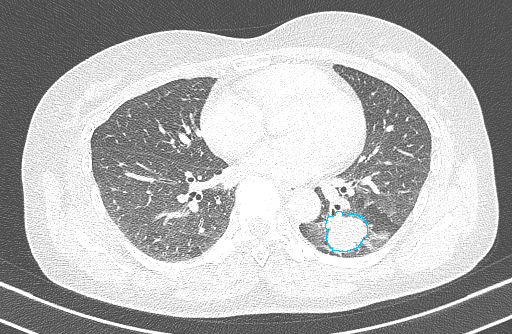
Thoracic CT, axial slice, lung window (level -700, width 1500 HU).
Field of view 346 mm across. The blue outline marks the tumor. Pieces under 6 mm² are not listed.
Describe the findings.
A solid lesion is seen in the lower left lung, toward the back; it measures about 2.9 x 2.8 cm here. Suspicious for primary lung cancer.